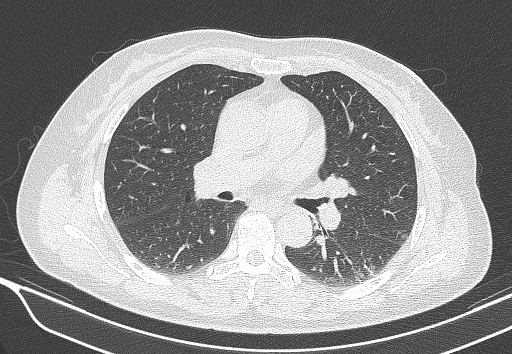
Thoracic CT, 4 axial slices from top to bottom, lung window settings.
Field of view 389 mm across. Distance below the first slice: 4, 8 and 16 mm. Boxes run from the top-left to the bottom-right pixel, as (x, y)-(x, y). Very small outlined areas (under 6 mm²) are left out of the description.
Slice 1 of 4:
A nodule is seen in the mid left lung, toward the back; it measures about 12 x 9 mm here. Position: (350, 264)-(362, 277).
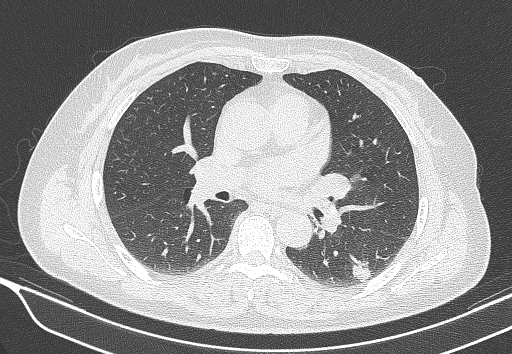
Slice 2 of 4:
This slice shows a solid nodule within the mid left lung, toward the back, about 17 by 14 mm.
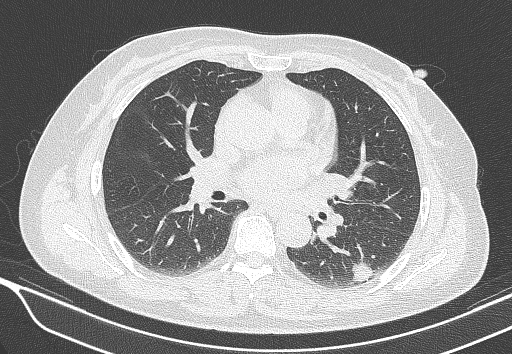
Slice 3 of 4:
At this level it is about 1.8 x 1.7 cm.
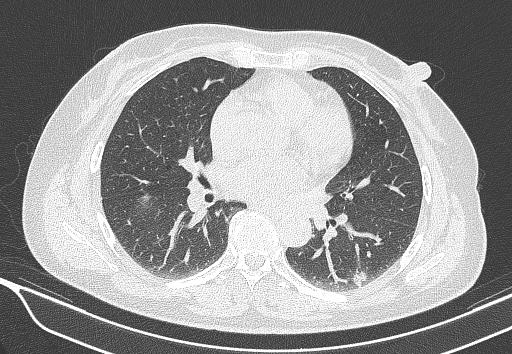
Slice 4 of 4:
At this level it is about 12 by 11 mm. It lies within (353, 272)-(365, 286).
IMPRESSION: The solid nodule measures 18 x 17 mm at its widest and spans 24 mm craniocaudally. Suspicious for primary lung cancer.